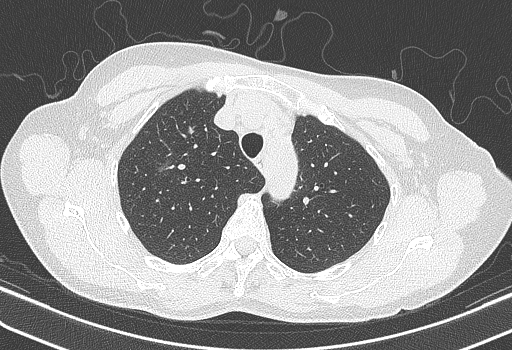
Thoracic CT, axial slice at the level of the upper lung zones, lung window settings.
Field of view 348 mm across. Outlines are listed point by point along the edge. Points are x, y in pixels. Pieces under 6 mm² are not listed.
- Findings: There is a nodule within the upper right lung, with aerated lung around it, measuring about 14 by 9 mm on this slice. The tumor is larger on the slices above.
- Position: Its outline runs through 166,159 169,159 169,163 171,165 176,166 177,169 173,171 158,170 157,167 160,166 160,164.